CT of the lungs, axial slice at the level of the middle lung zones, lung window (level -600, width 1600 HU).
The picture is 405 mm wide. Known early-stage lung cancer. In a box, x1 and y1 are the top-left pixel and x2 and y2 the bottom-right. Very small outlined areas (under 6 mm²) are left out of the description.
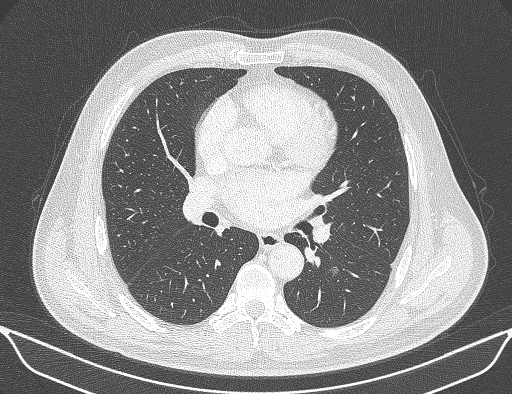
FINDINGS: Nodule within the mid left lung, with aerated lung around it, toward the back, about 10 x 6 mm in this plane. This slice lies near the lower end of the tumor. Location on the image: x1=327 y1=268 x2=338 y2=274.